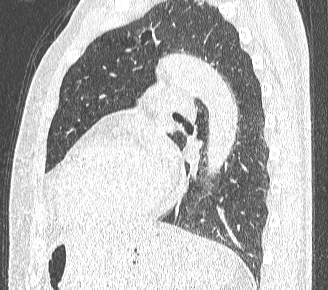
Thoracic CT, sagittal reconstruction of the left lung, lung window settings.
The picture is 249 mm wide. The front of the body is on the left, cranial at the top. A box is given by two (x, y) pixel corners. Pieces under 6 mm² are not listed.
{"findings": "A nodule is seen in the upper left lung, surrounded by aerated lung; it measures about 2.2 x 2.1 cm here.", "position": "Its bounding box is (132, 20)-(159, 45).", "impression": "Primary lung cancer should be considered."}